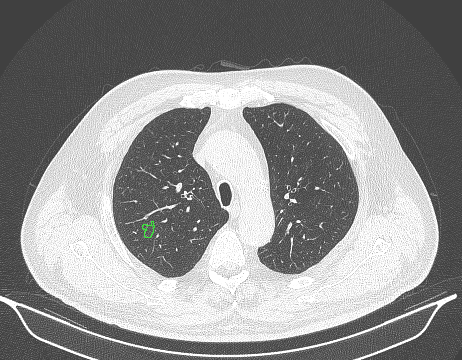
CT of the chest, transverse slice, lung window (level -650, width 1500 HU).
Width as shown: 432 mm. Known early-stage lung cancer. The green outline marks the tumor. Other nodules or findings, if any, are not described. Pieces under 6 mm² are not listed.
Nodule within the upper right lung, with aerated lung around it, posteriorly, about 15 x 10 mm in this plane. In keeping with the known early-stage lung cancer.